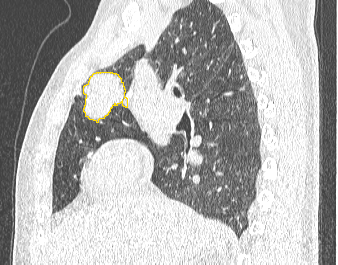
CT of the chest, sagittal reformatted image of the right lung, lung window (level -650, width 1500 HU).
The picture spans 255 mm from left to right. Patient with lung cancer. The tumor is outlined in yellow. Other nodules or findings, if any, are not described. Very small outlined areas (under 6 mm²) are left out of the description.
- Findings: There is a solid mass within the mid right lung, anteriorly, measuring about 3.9 x 3.5 cm on this plane.
- Impression: In keeping with the known lung cancer.